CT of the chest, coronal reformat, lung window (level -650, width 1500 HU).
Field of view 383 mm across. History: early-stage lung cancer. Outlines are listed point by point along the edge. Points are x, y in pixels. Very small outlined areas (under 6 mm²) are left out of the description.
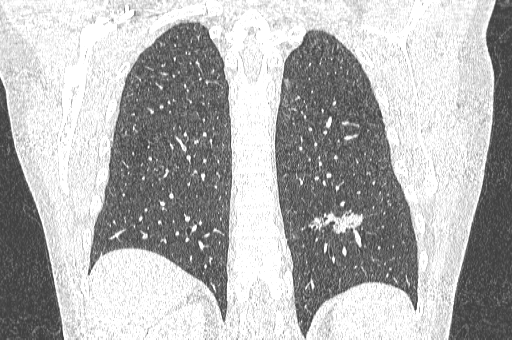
There is a mass in the lower left lung, surrounded by aerated lung, measuring about 3.7 x 1.6 cm on this plane. Outline: (350, 210) (352, 210) (355, 214) (362, 215) (362, 221) (355, 229) (345, 229) (343, 232) (334, 232) (332, 226) (328, 226) (326, 224) (324, 228) (323, 226) (320, 226) (318, 228) (315, 225) (317, 217) (335, 217) (336, 214) (348, 213). In keeping with the known early-stage lung cancer.